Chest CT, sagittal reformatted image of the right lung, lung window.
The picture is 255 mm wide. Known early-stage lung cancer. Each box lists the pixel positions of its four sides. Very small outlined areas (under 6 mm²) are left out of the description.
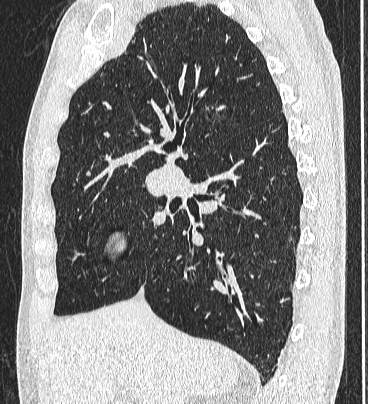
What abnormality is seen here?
The outlined tumor is cut in two separate parts on this plane. The tumor lies within the right lung, with aerated lung around it. Part 1 measures about 21 by 18 mm. Part 2 measures about 4 x 4 mm. This is the known early-stage lung cancer.
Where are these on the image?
Part 1. Its bounding box is left=205, top=100, right=228, bottom=123. Part 2. Its bounding box is left=214, top=128, right=217, bottom=132.